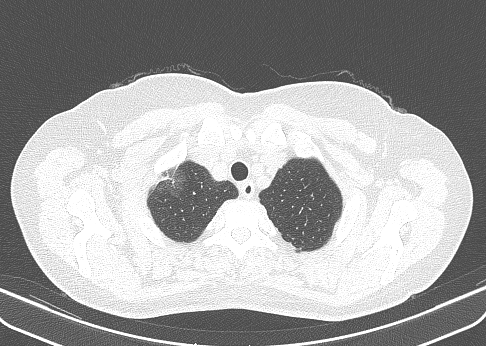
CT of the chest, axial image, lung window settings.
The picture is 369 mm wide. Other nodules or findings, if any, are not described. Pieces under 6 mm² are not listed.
This slice shows a lesion within the upper right lung, about 29 x 19 mm. Concerning for primary lung cancer.